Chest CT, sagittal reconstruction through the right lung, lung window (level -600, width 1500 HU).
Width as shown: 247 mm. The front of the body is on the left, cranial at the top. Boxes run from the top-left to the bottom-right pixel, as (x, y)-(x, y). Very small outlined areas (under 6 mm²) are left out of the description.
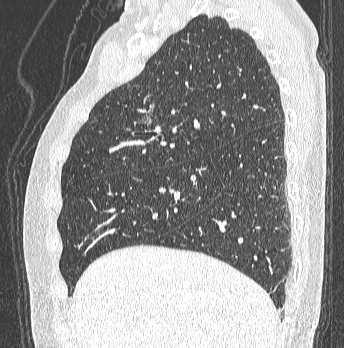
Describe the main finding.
Two separate areas of tumor are outlined on this plane. The tumor lies in the right lung, surrounded by aerated lung. Part 1 measures about 22 by 18 mm. Part 2 measures about 9 x 6 mm. Primary lung cancer should be considered.
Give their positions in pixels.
Part 1. Its bounding box is (135, 100)-(157, 126). Part 2. It lies within (126, 99)-(136, 108).